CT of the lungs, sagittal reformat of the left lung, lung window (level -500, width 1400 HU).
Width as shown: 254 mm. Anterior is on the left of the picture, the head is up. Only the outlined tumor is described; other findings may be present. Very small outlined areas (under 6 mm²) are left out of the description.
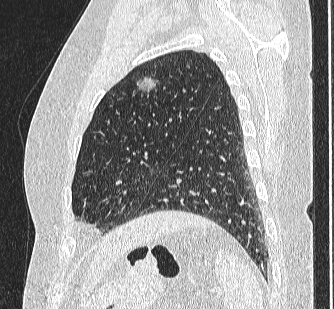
This plane shows a nodule in the left lung, surrounded by aerated lung, about 1.6 x 1.5 cm. Concerning for primary lung cancer.